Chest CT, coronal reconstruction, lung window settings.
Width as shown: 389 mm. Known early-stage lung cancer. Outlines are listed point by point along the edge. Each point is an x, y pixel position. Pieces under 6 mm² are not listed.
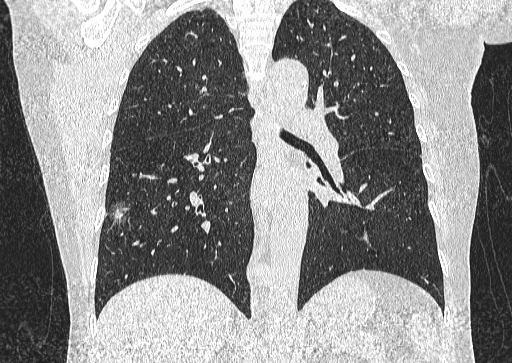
Nodule within the lower right lung, about 24 x 20 mm in this plane. Its edge follows 119,199 125,201 125,207 128,209 128,215 126,217 126,227 110,228 105,223 107,209 111,208 113,206 113,203. In keeping with the known early-stage lung cancer.